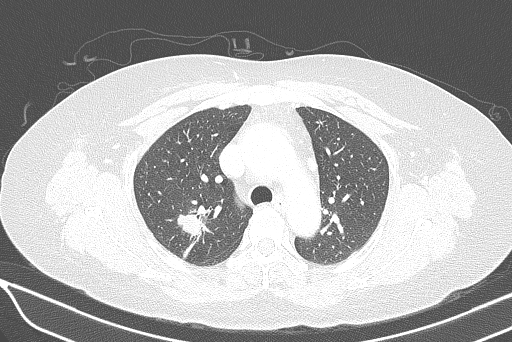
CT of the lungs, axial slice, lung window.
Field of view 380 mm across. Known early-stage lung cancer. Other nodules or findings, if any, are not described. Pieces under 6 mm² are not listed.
FINDINGS: Solid nodule in the upper right lung, surrounded by aerated lung, posteriorly, about 24 by 17 mm in this plane.
Impression: This is the known early-stage lung cancer.